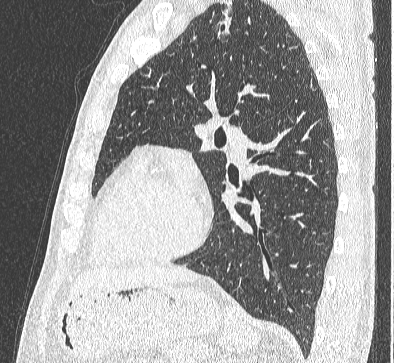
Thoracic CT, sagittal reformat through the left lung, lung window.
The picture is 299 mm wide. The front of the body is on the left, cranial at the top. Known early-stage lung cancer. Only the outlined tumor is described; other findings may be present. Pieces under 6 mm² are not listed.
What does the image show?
There is a nodule in the upper left lung, surrounded by aerated lung, measuring about 29 x 18 mm on this plane. This is the known early-stage lung cancer.